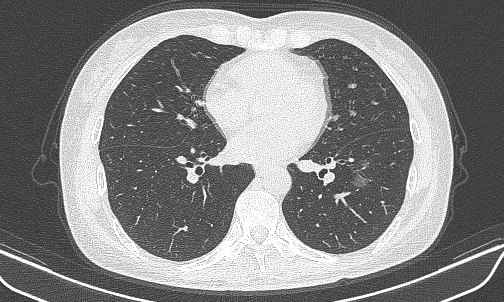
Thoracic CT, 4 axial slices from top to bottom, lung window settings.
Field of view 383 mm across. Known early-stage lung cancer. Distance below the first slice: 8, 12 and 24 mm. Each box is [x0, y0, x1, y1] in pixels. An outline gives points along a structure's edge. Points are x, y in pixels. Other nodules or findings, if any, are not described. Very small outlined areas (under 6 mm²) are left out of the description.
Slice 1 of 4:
Two separate areas of tumor are outlined on this slice. The tumor lies in the left lung, surrounded by aerated lung. Part 1 measures about 12 by 11 mm. Part 2 measures about 5 by 5 mm. This slice lies near the upper end of the tumor. Part 1. Its bounding box is [356, 174, 370, 186]. Part 2. Its bounding box is [364, 160, 369, 165].
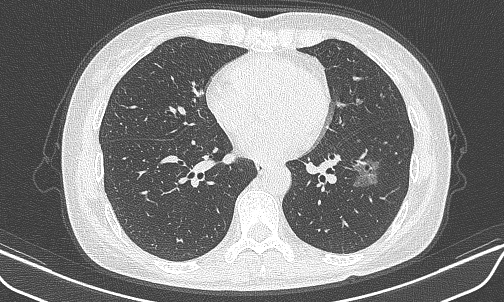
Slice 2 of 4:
Nodule within the left lung, with aerated lung around it, about 27 x 22 mm in this plane.
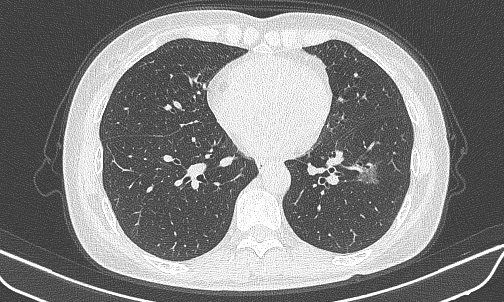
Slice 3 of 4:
The nodule measures about 2.5 x 1.8 cm here.
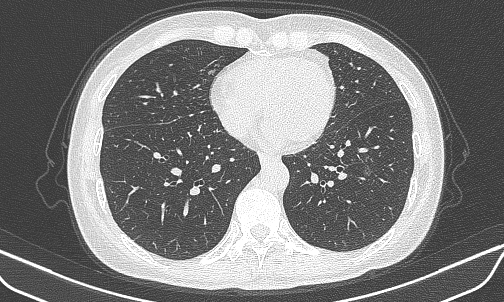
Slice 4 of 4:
A nodule is seen within the lower left lung, with aerated lung around it; it measures about 11 by 8 mm here. The tumor is larger on the slices above. Its outline runs through 363,165 365,165 371,170 370,172 372,175 370,177 366,178 364,176 367,172 361,168.
Impression: Nodule measuring 27 by 22 mm on its widest slice and 29 mm from top to bottom, volume about 6.2 mL. In keeping with the known early-stage lung cancer.